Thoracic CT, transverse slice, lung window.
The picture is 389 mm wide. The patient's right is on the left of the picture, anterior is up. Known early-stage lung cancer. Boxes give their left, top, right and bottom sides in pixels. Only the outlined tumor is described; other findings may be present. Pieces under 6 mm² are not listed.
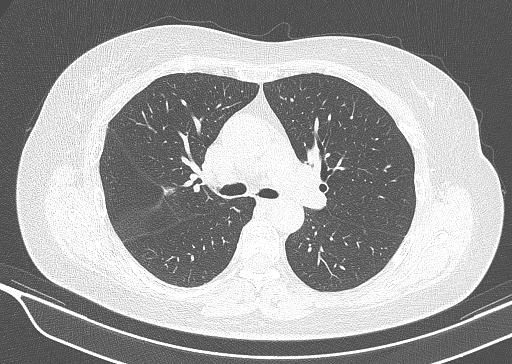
FINDINGS: Four separate areas of tumor are outlined on this slice. The tumor lies within the right lung, with aerated lung around it. Part 1 measures about 11 by 10 mm. Part 2 measures about 5 x 5 mm. Part 3 measures about 5 x 5 mm. Part 4 measures about 5 by 5 mm. This slice lies near the lower end of the tumor. Part 1. Location on the image: left=161, top=186, right=173, bottom=197. Part 2. Position: left=144, top=200, right=149, bottom=205. Part 3. It lies within left=149, top=195, right=154, bottom=200. Part 4. Position: left=155, top=192, right=160, bottom=197.